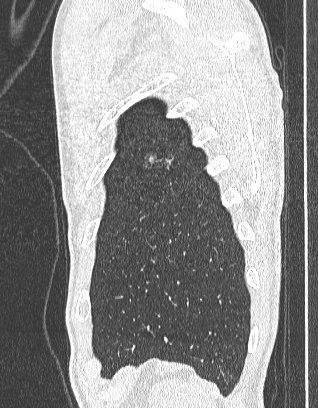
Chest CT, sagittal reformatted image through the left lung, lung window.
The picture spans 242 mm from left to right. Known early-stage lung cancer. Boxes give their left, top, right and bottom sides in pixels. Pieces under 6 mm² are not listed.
Description: This plane shows a ground-glass nodule in the mid left lung, surrounded by aerated lung, about 2.3 x 1.7 cm. It lies within left=145, top=153, right=172, bottom=166.
Summary: This is the known early-stage lung cancer.